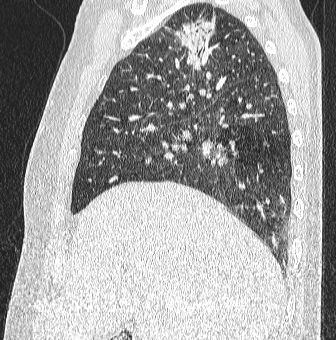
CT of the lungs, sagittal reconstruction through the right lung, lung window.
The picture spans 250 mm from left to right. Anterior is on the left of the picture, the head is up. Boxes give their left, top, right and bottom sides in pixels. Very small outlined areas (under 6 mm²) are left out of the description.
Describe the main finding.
There is a solid mass within the upper right lung, with aerated lung around it, measuring about 38 by 30 mm on this plane. Suspicious for primary lung cancer.
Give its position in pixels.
Location on the image: left=177, top=16, right=216, bottom=62.